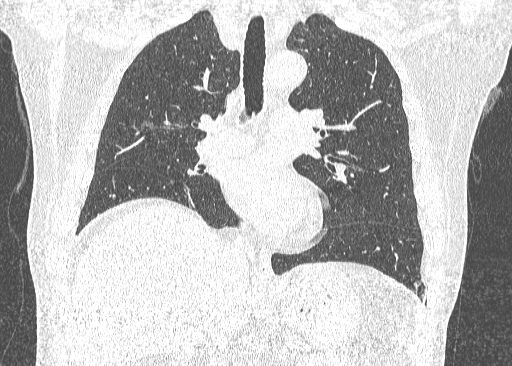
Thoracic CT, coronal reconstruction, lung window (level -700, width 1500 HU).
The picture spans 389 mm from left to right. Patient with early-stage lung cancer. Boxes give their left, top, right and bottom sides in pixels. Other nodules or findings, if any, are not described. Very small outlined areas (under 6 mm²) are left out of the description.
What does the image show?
A ground-glass nodule is seen within the mid right lung, with aerated lung around it; it measures about 1.3 x 1.2 cm here. In keeping with the known early-stage lung cancer.
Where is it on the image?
It lies within left=141, top=118, right=154, bottom=133.